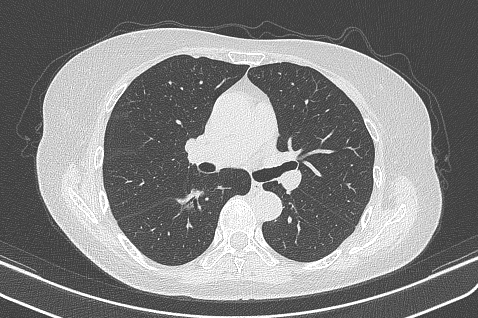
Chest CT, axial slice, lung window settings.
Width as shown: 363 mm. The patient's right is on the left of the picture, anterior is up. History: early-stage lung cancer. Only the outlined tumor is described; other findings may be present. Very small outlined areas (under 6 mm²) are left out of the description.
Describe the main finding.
This slice shows a nodule within the mid right lung, about 2.3 x 1.6 cm. In keeping with the known early-stage lung cancer.